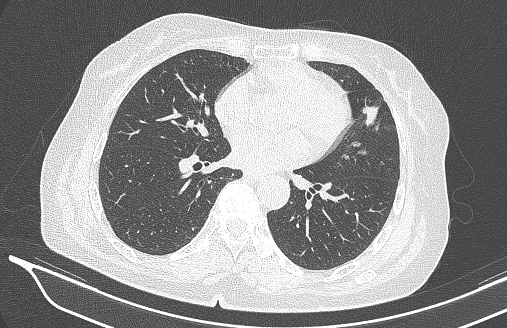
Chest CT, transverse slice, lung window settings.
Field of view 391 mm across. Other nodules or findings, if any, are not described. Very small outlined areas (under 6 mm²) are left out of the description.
There is a solid nodule within the left lung, with aerated lung around it, anteriorly, measuring about 18 x 15 mm on this slice. Suspicious for primary lung cancer.